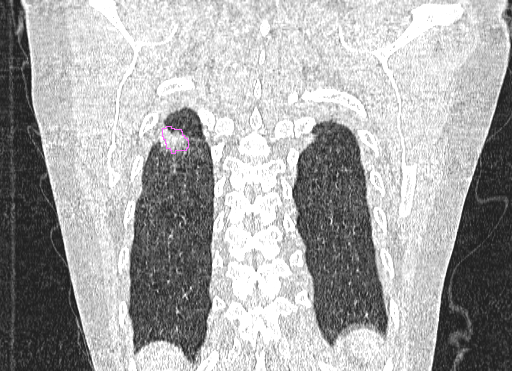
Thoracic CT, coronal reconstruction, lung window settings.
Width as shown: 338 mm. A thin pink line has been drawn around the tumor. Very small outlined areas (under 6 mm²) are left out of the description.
- Findings: This plane shows a nodule within the mid right lung, about 2.0 x 1.5 cm.
- Impression: Suspicious for primary lung cancer.